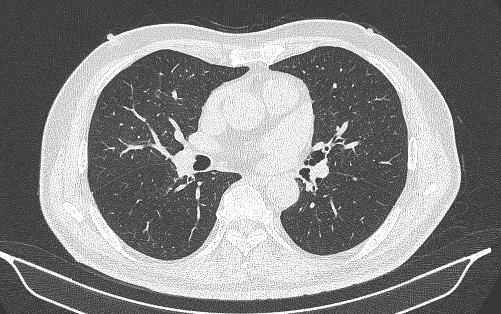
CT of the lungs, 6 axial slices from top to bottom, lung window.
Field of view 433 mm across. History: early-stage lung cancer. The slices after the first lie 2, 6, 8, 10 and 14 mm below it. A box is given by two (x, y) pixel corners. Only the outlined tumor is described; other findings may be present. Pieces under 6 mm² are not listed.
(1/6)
There is a nodule within the mid right lung, with aerated lung around it, toward the front, measuring about 11 x 10 mm on this slice. Its bounding box is (155, 90)-(166, 100).
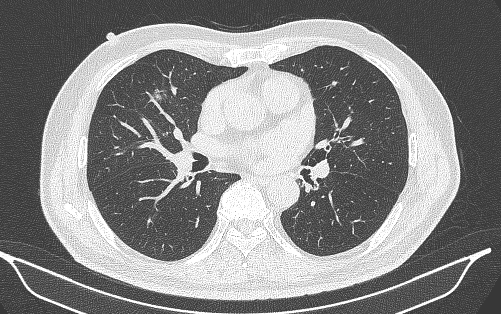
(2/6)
It measures about 14 x 13 mm on this slice. Its bounding box is (151, 87)-(166, 100).
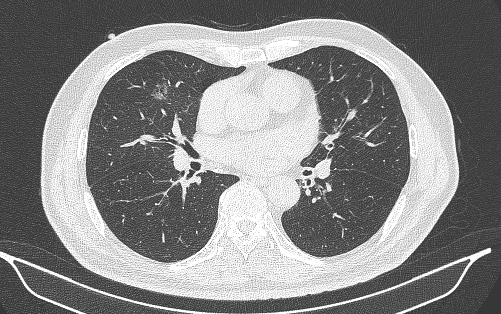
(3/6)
The pure ground-glass nodule measures about 18 by 14 mm here. Position: (151, 83)-(166, 100).
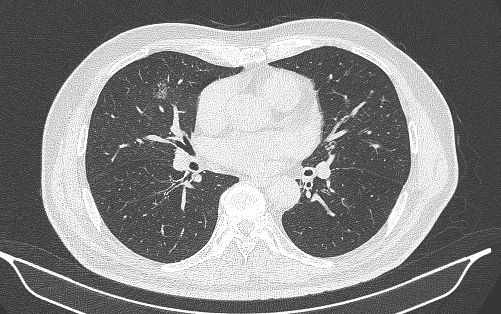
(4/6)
At this level it is about 15 x 14 mm. Position: (153, 83)-(167, 99).
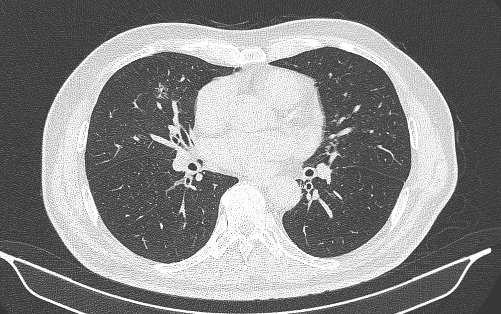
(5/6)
The pure ground-glass nodule measures about 1.4 x 1.4 cm here. It lies within (155, 84)-(168, 99).
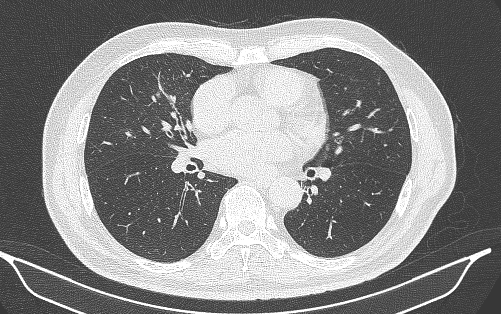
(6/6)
The nodule measures about 10 x 10 mm here. It lies within (155, 89)-(165, 98).
Summary: Ground-glass nodule measuring 18 x 14 mm on its widest slice and 19 mm from top to bottom, volume about 2 mL. This is the known early-stage lung cancer.